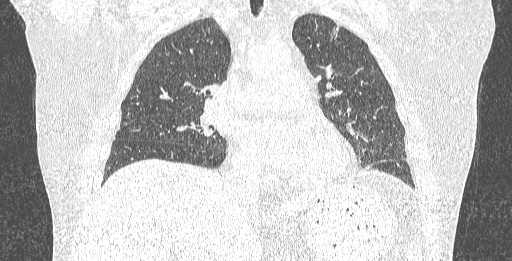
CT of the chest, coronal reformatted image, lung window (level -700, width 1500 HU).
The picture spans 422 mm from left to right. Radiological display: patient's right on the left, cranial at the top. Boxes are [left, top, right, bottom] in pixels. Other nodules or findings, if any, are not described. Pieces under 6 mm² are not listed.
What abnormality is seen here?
A nodule is seen within the upper left lung; it measures about 13 x 7 mm here. Suspicious for primary lung cancer.
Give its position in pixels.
It lies within [331, 24, 338, 38].